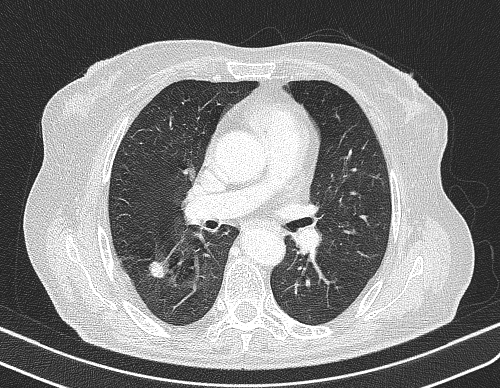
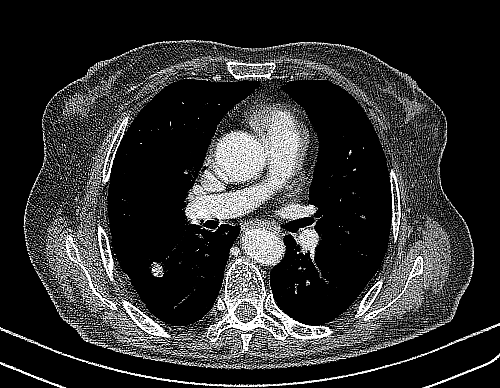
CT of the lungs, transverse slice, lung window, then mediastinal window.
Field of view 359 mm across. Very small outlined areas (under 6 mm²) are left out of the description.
- Findings: There is a solid nodule within the mid right lung, with aerated lung around it, toward the back, measuring about 16 by 14 mm on this slice.
- Impression: Suspicious for primary lung cancer.